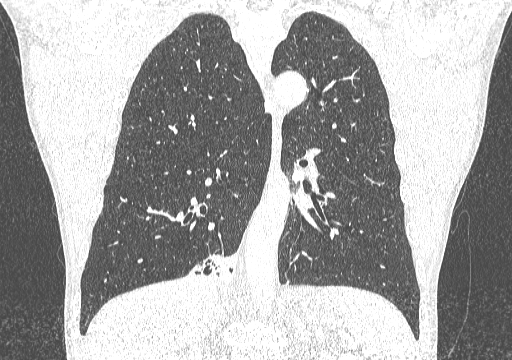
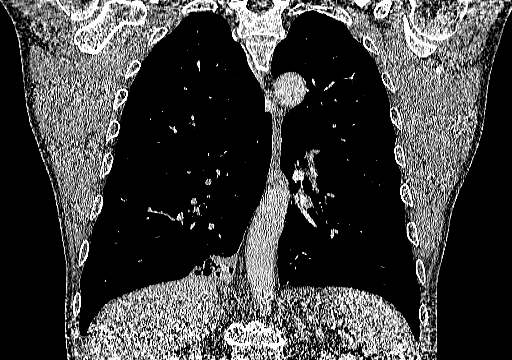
Chest CT, coronal reformat, lung window, then mediastinal window.
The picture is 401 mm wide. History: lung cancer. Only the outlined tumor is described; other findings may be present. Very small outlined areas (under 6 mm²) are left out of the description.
Findings: A solid mass is seen in the lower right lung; it measures about 44 x 27 mm here.
Summary: This is the known lung cancer.